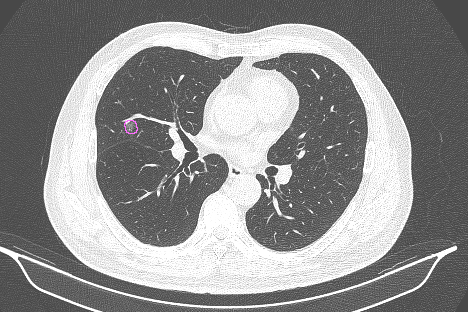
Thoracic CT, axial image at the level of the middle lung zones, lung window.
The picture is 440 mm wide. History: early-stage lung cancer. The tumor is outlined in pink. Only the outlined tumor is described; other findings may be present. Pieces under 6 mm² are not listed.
Description: There is a pure ground-glass nodule within the mid right lung, with aerated lung around it, measuring about 1.3 x 1.2 cm on this slice.
Conclusion: In keeping with the known early-stage lung cancer.